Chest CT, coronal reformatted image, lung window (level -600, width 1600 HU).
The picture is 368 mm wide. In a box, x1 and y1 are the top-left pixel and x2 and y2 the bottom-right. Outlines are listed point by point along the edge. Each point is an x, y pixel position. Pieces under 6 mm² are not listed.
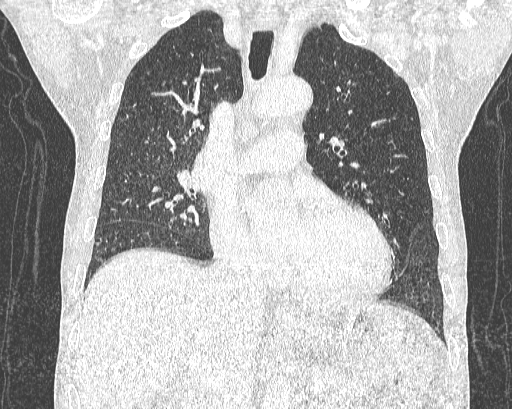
Two separate areas of tumor are outlined on this plane. The tumor lies within the upper left lung, with aerated lung around it. Part 1 measures about 4 x 4 mm. Part 2 measures about 4 by 4 mm. Only the margin of the tumor lies in this plane. Part 1. Location on the image: x1=353 y1=81 x2=356 y2=85. Part 2. Its edge follows 348,81 351,81 351,84 348,84.